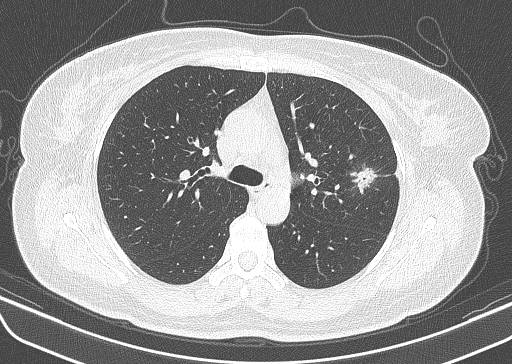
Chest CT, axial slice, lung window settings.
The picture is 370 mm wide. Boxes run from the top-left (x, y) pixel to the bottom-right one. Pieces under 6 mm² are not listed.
FINDINGS: Nodule within the left lung, with aerated lung around it, about 2.3 x 2.0 cm in this plane. Its bounding box is (348, 167) to (378, 192).
Conclusion: Concerning for primary lung cancer.